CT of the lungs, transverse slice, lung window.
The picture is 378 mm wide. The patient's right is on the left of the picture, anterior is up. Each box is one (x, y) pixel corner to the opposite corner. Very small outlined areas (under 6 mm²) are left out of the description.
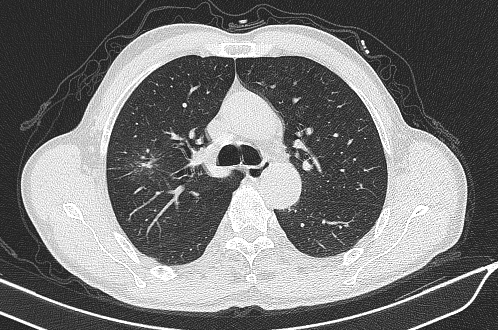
There is a lesion in the right lung, surrounded by aerated lung, measuring about 15 x 9 mm on this slice. This slice lies near the lower end of the tumor. Location on the image: (136, 160) to (154, 170).